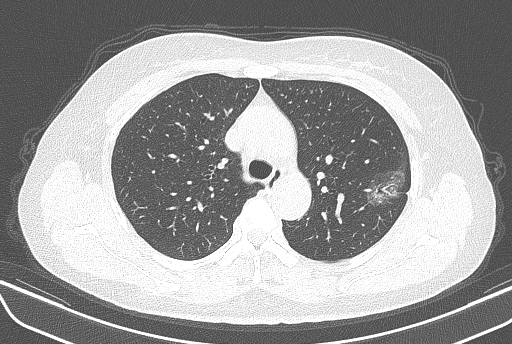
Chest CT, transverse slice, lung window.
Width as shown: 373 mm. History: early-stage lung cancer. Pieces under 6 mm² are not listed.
Findings: This slice shows a mass within the upper left lung, with aerated lung around it, about 35 by 22 mm.
Conclusion: This is the known early-stage lung cancer.